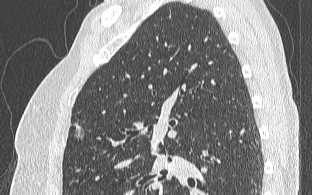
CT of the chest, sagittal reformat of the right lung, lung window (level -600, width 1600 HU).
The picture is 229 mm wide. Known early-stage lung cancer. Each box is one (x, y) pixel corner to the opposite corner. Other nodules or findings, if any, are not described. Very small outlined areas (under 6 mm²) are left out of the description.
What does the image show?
Nodule in the right lung, surrounded by aerated lung, anteriorly, about 1.3 x 1.0 cm in this plane. In keeping with the known early-stage lung cancer.
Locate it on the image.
It lies within (73, 122) to (85, 138).